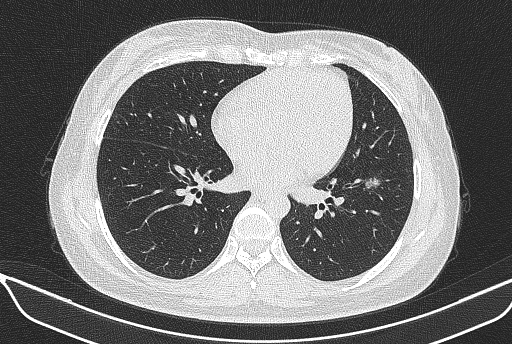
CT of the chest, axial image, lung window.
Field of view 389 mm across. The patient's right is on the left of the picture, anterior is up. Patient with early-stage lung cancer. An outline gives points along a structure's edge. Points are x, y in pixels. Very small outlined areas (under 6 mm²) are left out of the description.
On this image: There is a nodule within the mid left lung, with aerated lung around it, measuring about 1.3 x 1.1 cm on this slice. Outline: 376,177 380,180 380,184 377,189 374,187 371,189 365,186 366,182 365,180 367,178 370,179.
IMPRESSION: In keeping with the known early-stage lung cancer.